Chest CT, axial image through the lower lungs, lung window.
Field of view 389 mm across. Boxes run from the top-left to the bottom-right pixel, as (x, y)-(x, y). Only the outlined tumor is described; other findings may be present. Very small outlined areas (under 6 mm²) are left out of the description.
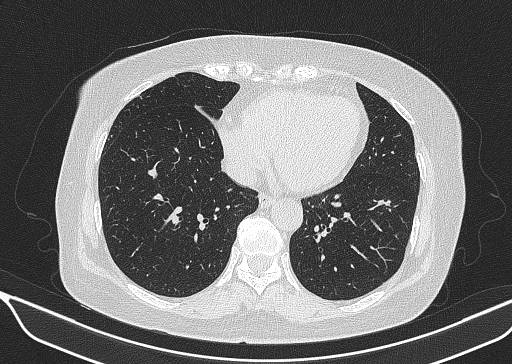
Description: A nodule is seen within the lower left lung, with aerated lung around it; it measures about 5 x 5 mm here. The tumor is larger on the slices above. It lies within (385, 200)-(390, 205).